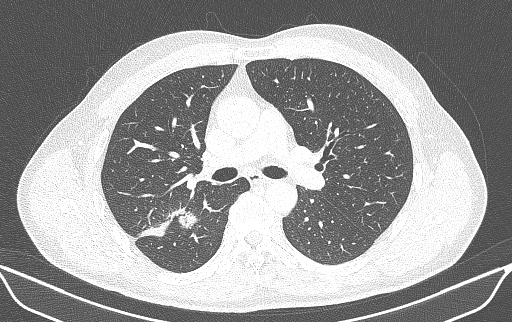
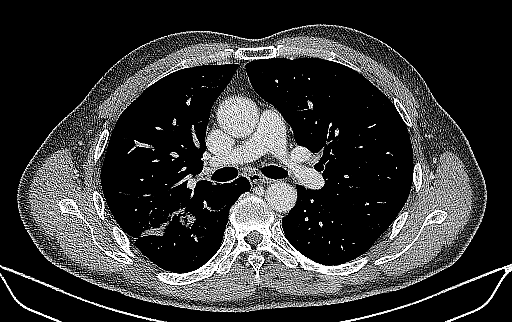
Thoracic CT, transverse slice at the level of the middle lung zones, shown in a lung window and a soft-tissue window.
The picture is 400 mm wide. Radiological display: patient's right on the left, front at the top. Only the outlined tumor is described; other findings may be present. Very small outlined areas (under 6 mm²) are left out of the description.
- Findings: There is a solid mass in the mid right lung, surrounded by aerated lung, posteriorly, measuring about 48 by 20 mm on this slice.
- Impression: Primary lung cancer should be considered.